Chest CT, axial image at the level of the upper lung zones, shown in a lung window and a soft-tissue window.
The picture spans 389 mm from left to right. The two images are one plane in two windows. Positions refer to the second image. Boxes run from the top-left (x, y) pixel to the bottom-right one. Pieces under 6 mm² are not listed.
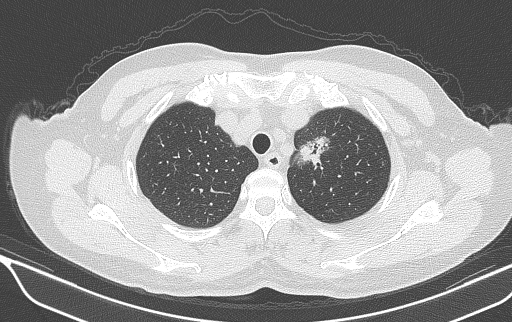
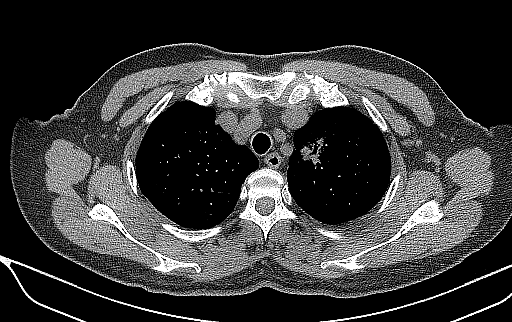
Description: A mass is seen in the upper left lung; it measures about 31 by 22 mm here. Location on the image: (296, 136) to (330, 168).
Summary: Concerning for primary lung cancer.